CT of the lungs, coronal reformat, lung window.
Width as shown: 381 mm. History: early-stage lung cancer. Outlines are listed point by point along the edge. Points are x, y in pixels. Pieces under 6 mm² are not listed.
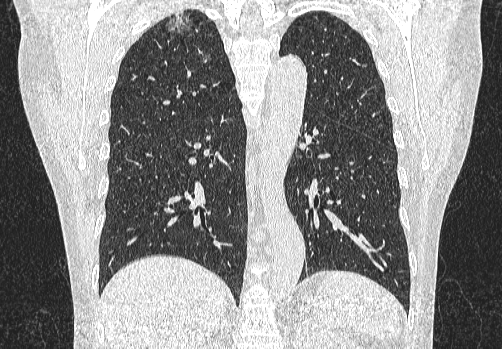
Description: A nodule is seen in the upper right lung; it measures about 22 by 20 mm here. Outline: (180, 13) (191, 16) (191, 23) (193, 26) (192, 31) (189, 33) (168, 32) (167, 22) (171, 21) (171, 14).
IMPRESSION: This is the known early-stage lung cancer.